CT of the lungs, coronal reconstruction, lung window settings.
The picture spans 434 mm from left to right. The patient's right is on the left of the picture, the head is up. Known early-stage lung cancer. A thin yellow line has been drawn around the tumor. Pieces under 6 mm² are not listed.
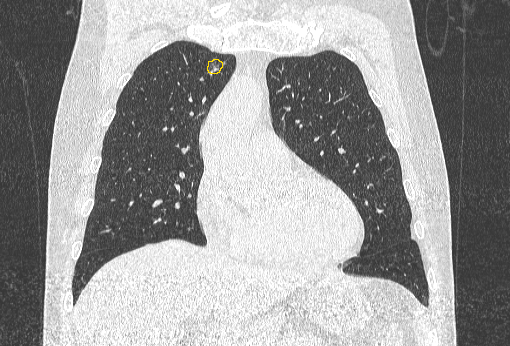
A nodule is seen in the upper right lung; it measures about 13 by 12 mm here. This is the known early-stage lung cancer.